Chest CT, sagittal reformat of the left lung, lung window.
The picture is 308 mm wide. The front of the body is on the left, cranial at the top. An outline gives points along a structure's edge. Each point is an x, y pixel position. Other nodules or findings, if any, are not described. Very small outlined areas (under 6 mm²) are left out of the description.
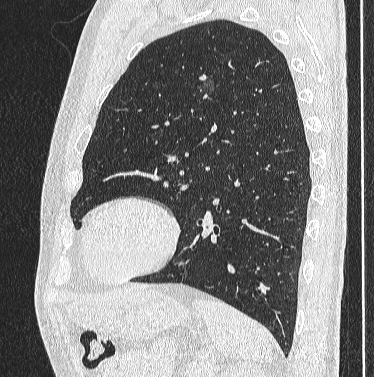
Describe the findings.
Two separate areas of tumor are outlined on this plane. The tumor lies within the upper left lung, with aerated lung around it. Part 1 measures about 1.8 x 1.5 cm. Part 2 measures about 7 x 6 mm. Suspicious for primary lung cancer.
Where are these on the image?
Part 1. Outline: 210,74 215,75 214,82 217,84 217,87 212,91 209,90 207,93 204,93 202,91 202,88 199,87 199,84 208,83 209,79 207,78 207,75. Part 2. Its edge follows 219,72 222,73 222,76 217,78 217,73.